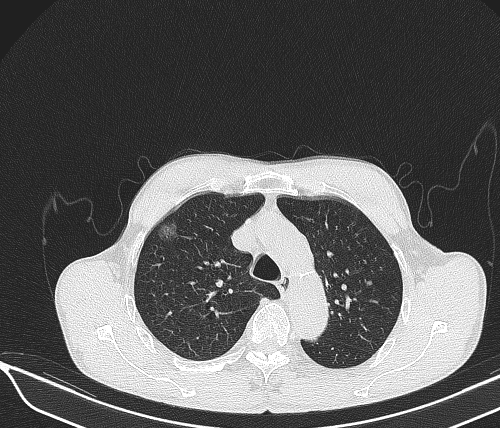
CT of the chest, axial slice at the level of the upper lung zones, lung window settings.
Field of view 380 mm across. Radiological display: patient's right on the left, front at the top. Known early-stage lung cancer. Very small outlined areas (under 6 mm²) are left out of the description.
{"findings": "This slice shows a pure ground-glass nodule in the upper right lung, surrounded by aerated lung, anteriorly, about 1.6 x 1.4 cm.", "impression": "In keeping with the known early-stage lung cancer."}